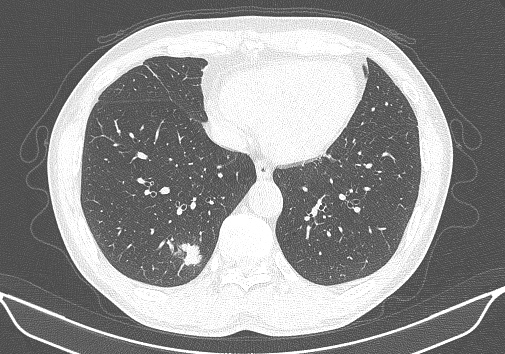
CT of the lungs, series of 6 axial images, cranial to caudal, lung window settings.
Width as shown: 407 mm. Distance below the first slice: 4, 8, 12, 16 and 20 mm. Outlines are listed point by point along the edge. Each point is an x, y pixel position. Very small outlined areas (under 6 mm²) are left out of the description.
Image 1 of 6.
This slice shows a solid lesion in the lower right lung, surrounded by aerated lung, posteriorly, about 2.4 x 2.0 cm.
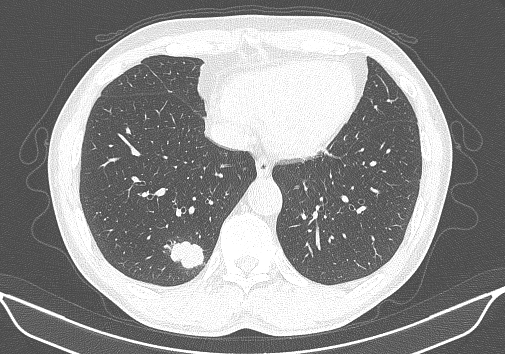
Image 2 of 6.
It measures about 30 by 22 mm on this slice.
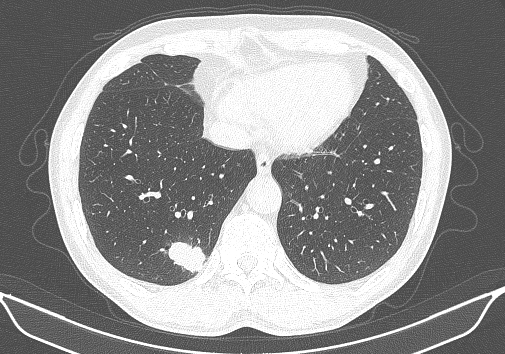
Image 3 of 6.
This slice shows a solid mass within the lower right lung, posteriorly, about 33 x 24 mm.
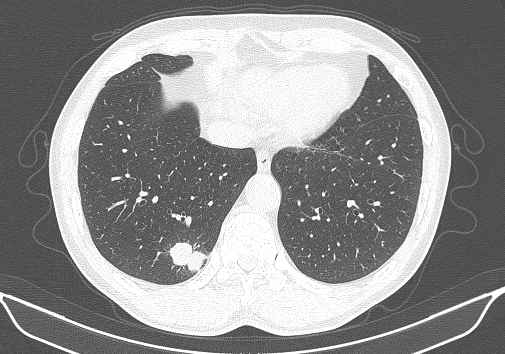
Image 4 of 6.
At this level it is about 31 by 22 mm.
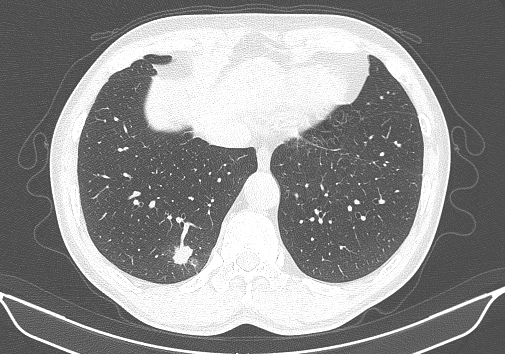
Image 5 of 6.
There is a solid lesion in the lower right lung, surrounded by aerated lung, toward the back, measuring about 2.6 x 2.0 cm on this slice.
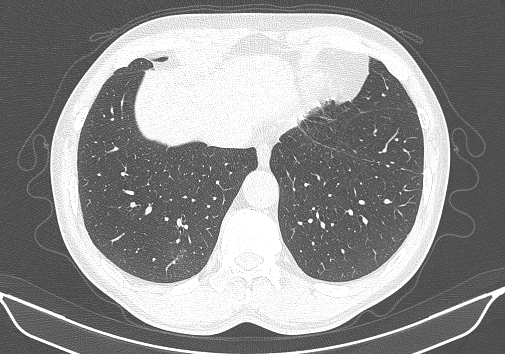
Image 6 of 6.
At this level it is about 12 by 9 mm. This slice lies near the lower end of the tumor. Its outline runs through 186,249 189,252 187,254 185,260 182,262 178,259 177,256 179,254 181,255.
Conclusion: Solid mass measuring 33 x 24 mm on its widest slice and 25 mm from top to bottom, volume about 8.8 mL. Concerning for primary lung cancer.